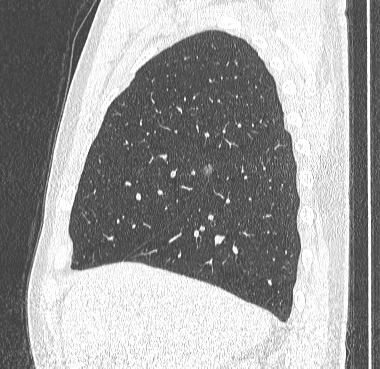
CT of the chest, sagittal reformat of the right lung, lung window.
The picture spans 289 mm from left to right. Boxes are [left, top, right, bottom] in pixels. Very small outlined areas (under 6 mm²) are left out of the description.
- Findings: There is a nodule within the mid right lung, with aerated lung around it, measuring about 12 by 8 mm on this plane.
- Position: [205, 162, 214, 177].
- Impression: Primary lung cancer should be considered.